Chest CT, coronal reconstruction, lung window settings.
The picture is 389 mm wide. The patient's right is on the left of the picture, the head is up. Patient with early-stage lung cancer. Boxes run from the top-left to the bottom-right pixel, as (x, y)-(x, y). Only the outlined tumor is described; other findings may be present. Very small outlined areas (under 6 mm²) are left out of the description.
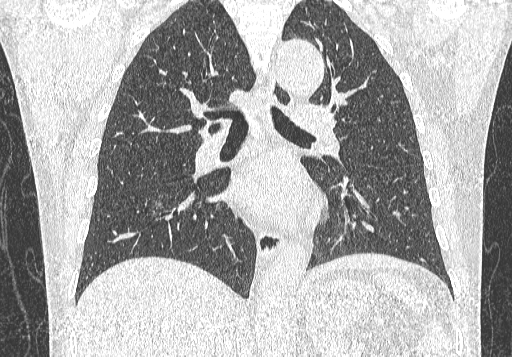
- Findings: This plane shows a nodule in the right lung, surrounded by aerated lung, about 10 x 7 mm.
- Position: (153, 199)-(163, 208).
- Impression: This is the known early-stage lung cancer.